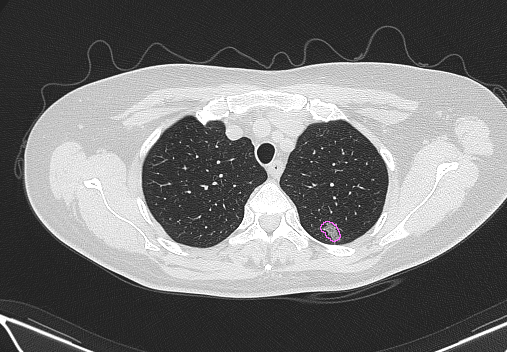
CT of the lungs, transverse slice at the level of the upper lung zones, lung window (level -500, width 1400 HU).
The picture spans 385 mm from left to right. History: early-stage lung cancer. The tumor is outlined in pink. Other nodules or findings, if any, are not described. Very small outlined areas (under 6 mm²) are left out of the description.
Description: Nodule within the upper left lung, with aerated lung around it, toward the back, about 16 by 10 mm in this plane.
IMPRESSION: In keeping with the known early-stage lung cancer.